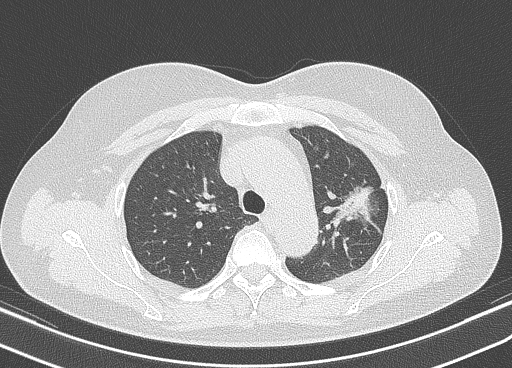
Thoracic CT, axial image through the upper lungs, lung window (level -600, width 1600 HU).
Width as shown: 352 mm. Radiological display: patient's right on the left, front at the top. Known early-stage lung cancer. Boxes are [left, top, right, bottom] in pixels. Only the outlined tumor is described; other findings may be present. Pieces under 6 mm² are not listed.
There is a mass in the upper left lung, surrounded by aerated lung, measuring about 3.3 x 2.7 cm on this slice. Position: [336, 187, 379, 224]. In keeping with the known early-stage lung cancer.